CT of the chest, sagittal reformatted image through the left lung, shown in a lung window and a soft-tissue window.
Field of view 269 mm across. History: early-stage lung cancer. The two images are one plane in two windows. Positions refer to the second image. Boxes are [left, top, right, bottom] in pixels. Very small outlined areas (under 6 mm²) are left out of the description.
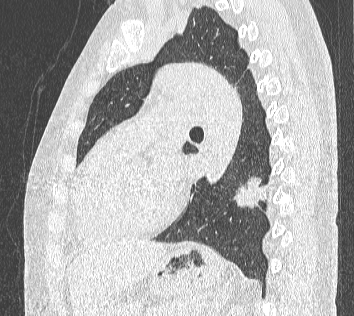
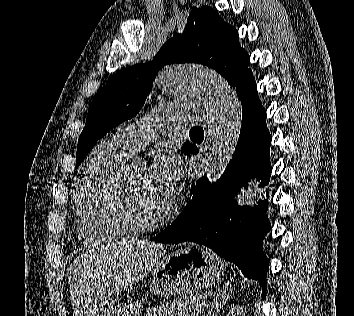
A nodule is seen within the lower left lung, toward the back; it measures about 29 x 24 mm here. Position: [234, 176, 268, 210]. In keeping with the known early-stage lung cancer.